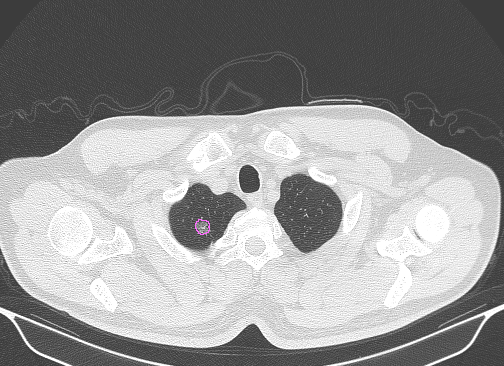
CT of the chest, axial slice through the upper lungs, lung window (level -600, width 1600 HU).
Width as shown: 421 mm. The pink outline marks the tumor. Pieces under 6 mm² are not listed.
This slice shows a nodule in the upper right lung, surrounded by aerated lung, about 1.2 x 1.1 cm. Concerning for primary lung cancer.